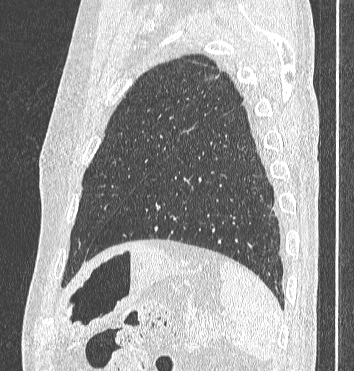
Thoracic CT, sagittal reconstruction of the left lung, lung window.
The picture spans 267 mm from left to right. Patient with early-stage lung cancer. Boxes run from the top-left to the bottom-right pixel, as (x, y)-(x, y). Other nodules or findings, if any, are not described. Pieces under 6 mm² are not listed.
A lesion is seen in the upper left lung, surrounded by aerated lung; it measures about 14 by 9 mm here. This plane passes near the tumor's edge. It lies within (204, 73)-(220, 83).